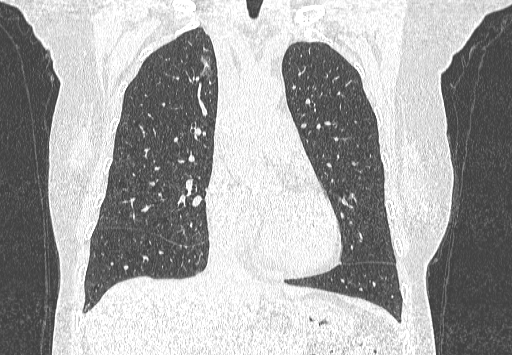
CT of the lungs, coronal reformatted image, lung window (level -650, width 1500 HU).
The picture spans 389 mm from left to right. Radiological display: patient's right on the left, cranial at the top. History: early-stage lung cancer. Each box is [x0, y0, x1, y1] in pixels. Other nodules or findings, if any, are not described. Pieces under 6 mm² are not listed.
There is a nodule within the upper right lung, with aerated lung around it, measuring about 1.6 x 1.2 cm on this plane. Its bounding box is [200, 55, 213, 75]. In keeping with the known early-stage lung cancer.